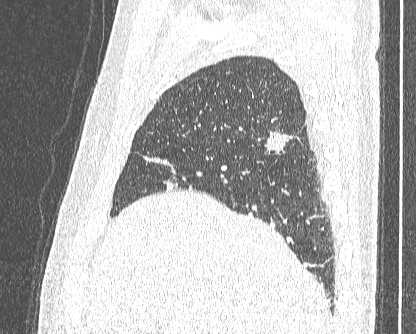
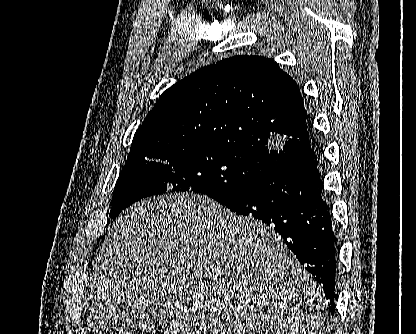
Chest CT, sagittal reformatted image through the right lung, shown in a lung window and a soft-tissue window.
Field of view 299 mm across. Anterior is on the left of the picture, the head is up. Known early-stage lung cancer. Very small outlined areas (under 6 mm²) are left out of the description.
FINDINGS: Solid nodule within the mid right lung, with aerated lung around it, posteriorly, about 22 x 15 mm in this plane.
IMPRESSION: In keeping with the known early-stage lung cancer.